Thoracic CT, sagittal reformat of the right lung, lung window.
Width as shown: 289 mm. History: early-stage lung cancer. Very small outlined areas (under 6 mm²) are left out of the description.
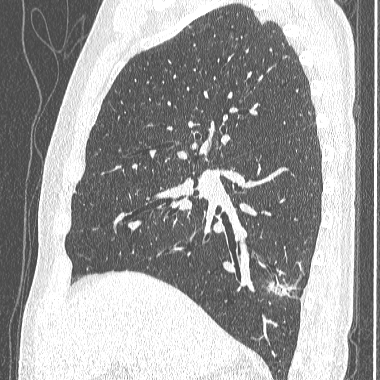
Findings: Nodule within the lower right lung, with aerated lung around it, toward the back, about 24 x 15 mm in this plane.
Conclusion: This is the known early-stage lung cancer.